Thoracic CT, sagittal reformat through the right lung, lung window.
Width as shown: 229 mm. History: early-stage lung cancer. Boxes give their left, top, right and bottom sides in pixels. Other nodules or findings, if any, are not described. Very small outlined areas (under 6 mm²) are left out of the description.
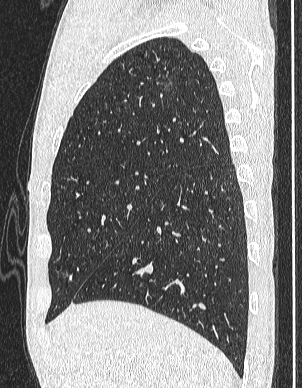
FINDINGS: This plane shows a nodule in the upper right lung, surrounded by aerated lung, about 7 by 6 mm. Only the margin of the tumor lies in this plane. Position: left=165, top=83, right=171, bottom=90.